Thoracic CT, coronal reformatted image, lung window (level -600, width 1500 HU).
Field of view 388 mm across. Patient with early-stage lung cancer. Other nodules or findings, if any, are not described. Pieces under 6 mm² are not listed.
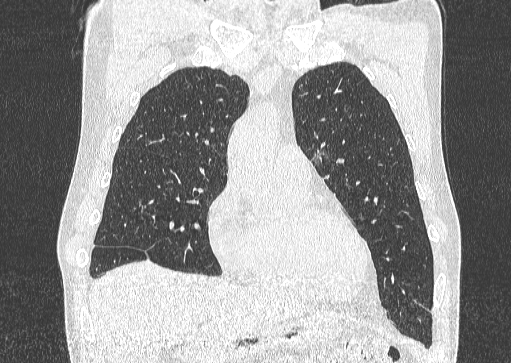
Description: A nodule is seen in the mid left lung; it measures about 1.8 x 1.0 cm here.
Impression: In keeping with the known early-stage lung cancer.